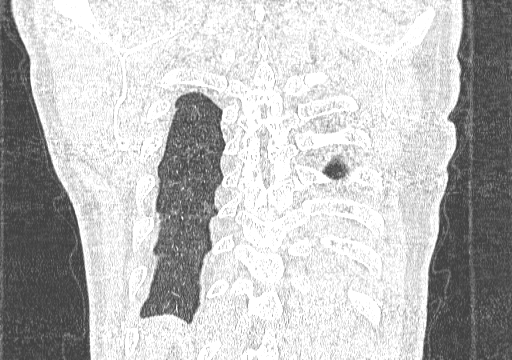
Chest CT, coronal reformatted image, lung window (level -650, width 1500 HU).
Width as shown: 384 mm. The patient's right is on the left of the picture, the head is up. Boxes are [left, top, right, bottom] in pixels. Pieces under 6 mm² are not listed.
- Findings: There is a nodule within the right lung, with aerated lung around it, measuring about 12 by 10 mm on this plane.
- Position: [191, 105, 201, 118].
- Impression: Suspicious for primary lung cancer.